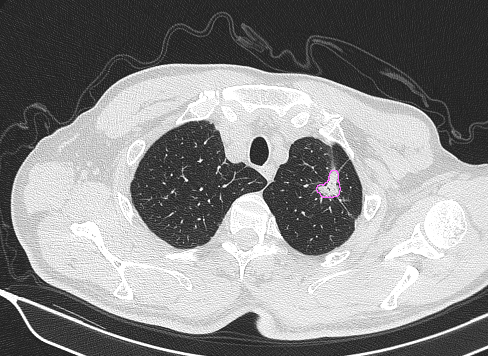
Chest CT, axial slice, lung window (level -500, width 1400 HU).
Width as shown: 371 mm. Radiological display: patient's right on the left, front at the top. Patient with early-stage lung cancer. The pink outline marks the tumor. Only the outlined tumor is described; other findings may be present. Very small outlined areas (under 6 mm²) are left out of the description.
There is a solid nodule within the upper left lung, with aerated lung around it, measuring about 2.2 x 1.7 cm on this slice. In keeping with the known early-stage lung cancer.